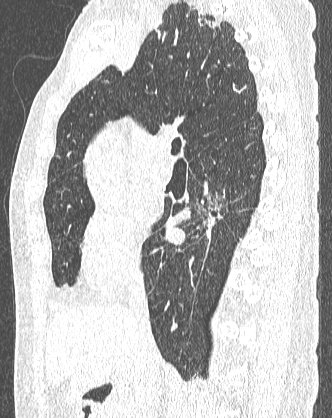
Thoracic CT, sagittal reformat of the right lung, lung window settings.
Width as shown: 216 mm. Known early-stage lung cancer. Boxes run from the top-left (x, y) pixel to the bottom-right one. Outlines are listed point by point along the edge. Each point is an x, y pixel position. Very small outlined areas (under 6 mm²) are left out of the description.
Two separate areas of tumor are outlined on this plane. The tumor lies within the mid right lung, toward the back. Part 1 measures about 1.8 x 1.3 cm. Part 2 measures about 17 x 7 mm. Part 1. It lies within (202, 192) to (229, 210). Part 2. Its edge follows 214,212 220,215 220,219 216,221 213,233 209,236 206,236 205,231 209,227 211,214 213,214. In keeping with the known early-stage lung cancer.